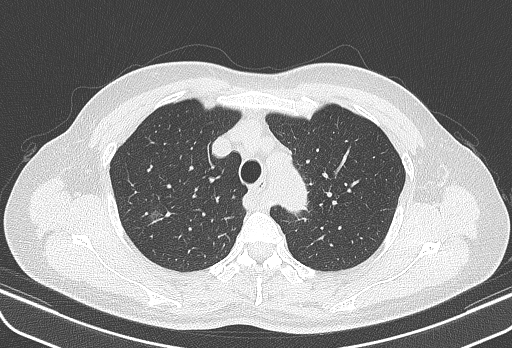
Thoracic CT, axial image, lung window settings.
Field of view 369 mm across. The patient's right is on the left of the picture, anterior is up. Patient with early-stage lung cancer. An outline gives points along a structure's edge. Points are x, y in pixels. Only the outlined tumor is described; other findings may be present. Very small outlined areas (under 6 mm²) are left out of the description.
- Findings: A nodule is seen within the upper right lung, with aerated lung around it; it measures about 9 by 9 mm here.
- Position: 152,210 159,212 161,216 160,219 151,221 151,219 153,218 151,217.
- Impression: This is the known early-stage lung cancer.